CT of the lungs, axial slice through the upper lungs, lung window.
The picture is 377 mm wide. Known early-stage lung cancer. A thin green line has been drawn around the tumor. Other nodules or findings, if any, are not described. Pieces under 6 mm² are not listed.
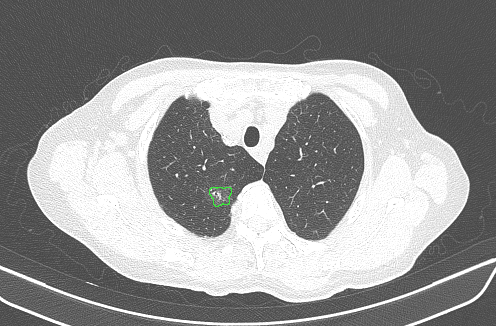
- Findings: There is a nodule in the upper right lung, measuring about 17 x 17 mm on this slice.
- Impression: This is the known early-stage lung cancer.